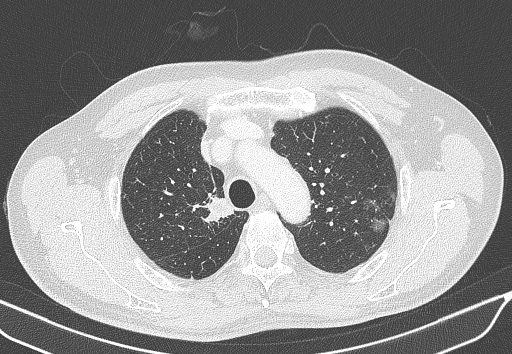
CT of the chest, 5 axial slices from top to bottom, lung window (level -600, width 1600 HU).
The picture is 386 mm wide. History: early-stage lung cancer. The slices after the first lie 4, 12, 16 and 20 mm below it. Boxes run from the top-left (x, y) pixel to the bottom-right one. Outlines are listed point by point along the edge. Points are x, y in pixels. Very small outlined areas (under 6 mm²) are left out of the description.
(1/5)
Lesion in the upper left lung, surrounded by aerated lung, about 2.7 x 1.4 cm in this plane. The tumor is larger on the slices below. Its edge follows 369,197 372,197 376,202 376,207 379,210 379,216 382,219 387,220 386,227 383,229 376,230 371,226 372,222 369,221 366,217 367,213 364,202.
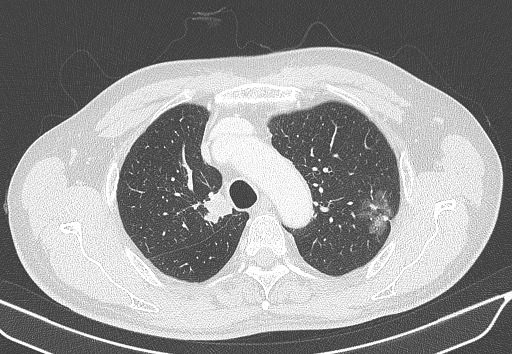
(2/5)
The mass measures about 3.3 x 2.4 cm here. Location on the image: (359, 191) to (390, 234).
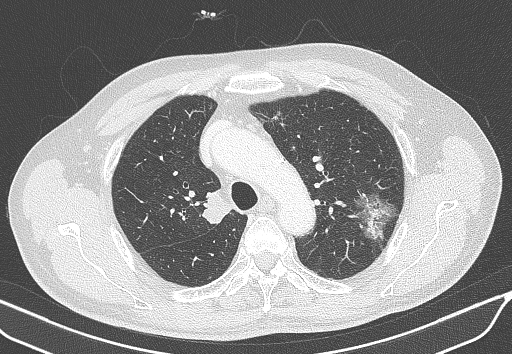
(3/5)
It measures about 39 x 32 mm on this slice. It lies within (354, 192) to (396, 240).
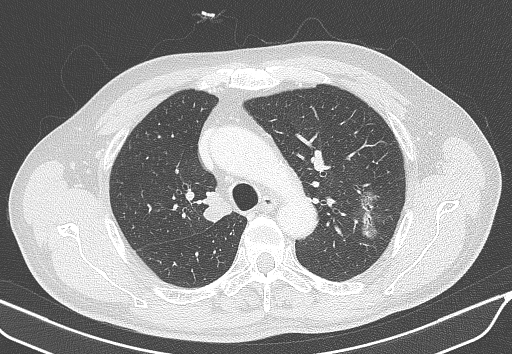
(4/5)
The mass measures about 36 x 22 mm here. It lies within (353, 190) to (380, 237).
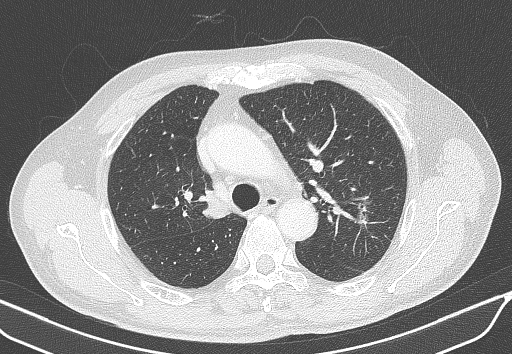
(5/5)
It measures about 3.2 x 2.0 cm on this slice. Its outline runs through 364,196 378,204 376,208 372,204 368,206 368,219 372,220 374,224 367,227 368,236 366,238 362,236 362,232 359,229 360,227 356,223 354,224 352,222 356,215 355,207 357,202.
Conclusion: The mass measures 39 by 32 mm at its widest and spans 32 mm craniocaudally. This is the known early-stage lung cancer.